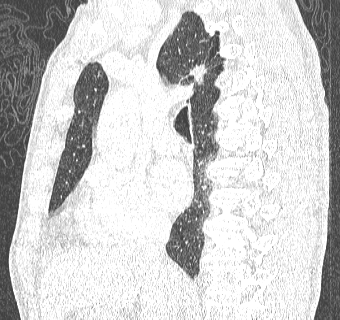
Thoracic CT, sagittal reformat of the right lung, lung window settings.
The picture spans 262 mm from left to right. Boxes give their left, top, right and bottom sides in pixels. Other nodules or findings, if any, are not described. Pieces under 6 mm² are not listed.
Description: This plane shows a solid nodule within the upper right lung, about 17 x 16 mm. Its bounding box is left=189, top=64, right=206, bottom=83.
Impression: Suspicious for primary lung cancer.